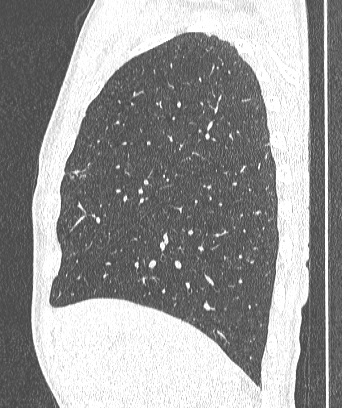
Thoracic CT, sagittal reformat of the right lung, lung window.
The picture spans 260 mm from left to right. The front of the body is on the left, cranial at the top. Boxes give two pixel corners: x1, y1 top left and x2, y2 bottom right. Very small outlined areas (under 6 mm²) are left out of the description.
There is a nodule within the mid right lung, with aerated lung around it, anteriorly, measuring about 13 x 13 mm on this plane. It lies within x1=73 y1=167 x2=87 y2=179. Concerning for primary lung cancer.